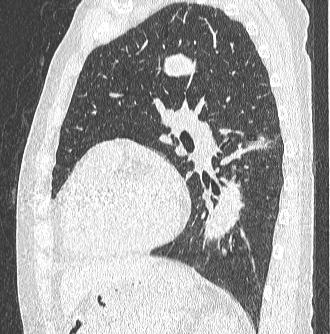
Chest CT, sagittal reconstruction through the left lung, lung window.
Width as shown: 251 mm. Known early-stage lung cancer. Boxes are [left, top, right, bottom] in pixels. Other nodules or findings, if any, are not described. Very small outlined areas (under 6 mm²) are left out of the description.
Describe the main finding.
This plane shows a nodule within the mid left lung, with aerated lung around it, toward the back, about 19 by 16 mm. In keeping with the known early-stage lung cancer.
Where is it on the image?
It lies within [247, 134, 269, 150].